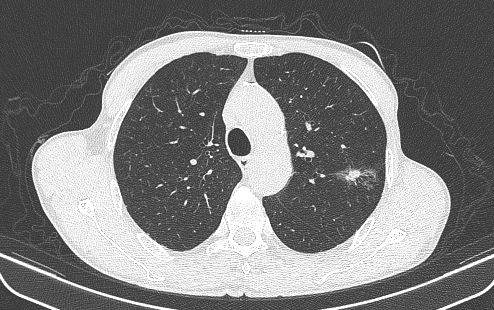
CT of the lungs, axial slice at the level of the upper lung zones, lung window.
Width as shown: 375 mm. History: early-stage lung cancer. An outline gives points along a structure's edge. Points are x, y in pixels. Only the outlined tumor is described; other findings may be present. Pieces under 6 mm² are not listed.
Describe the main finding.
Mass within the upper left lung, with aerated lung around it, about 3.2 x 1.8 cm in this plane. This is the known early-stage lung cancer.
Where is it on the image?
Its edge follows 360,166 363,168 365,166 367,167 370,166 377,173 376,178 369,188 360,188 351,184 348,186 343,181 340,180 336,175 336,173 343,167 357,168.